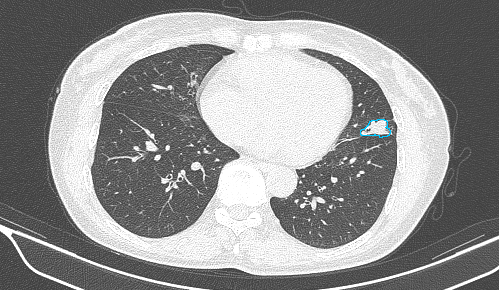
Chest CT, axial slice, lung window (level -650, width 1500 HU).
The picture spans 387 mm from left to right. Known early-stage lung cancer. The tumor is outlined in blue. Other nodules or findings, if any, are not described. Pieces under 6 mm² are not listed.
There is a nodule in the lower left lung, surrounded by aerated lung, measuring about 2.2 x 1.3 cm on this slice. This is the known early-stage lung cancer.